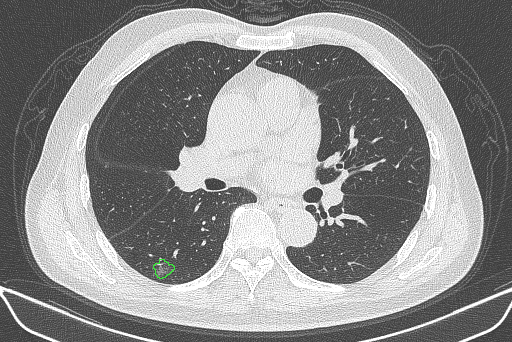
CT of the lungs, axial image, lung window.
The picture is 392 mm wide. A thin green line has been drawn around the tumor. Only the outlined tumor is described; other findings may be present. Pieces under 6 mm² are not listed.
Findings: There is a nodule within the mid right lung, with aerated lung around it, posteriorly, measuring about 1.5 x 1.4 cm on this slice.
Summary: Concerning for primary lung cancer.